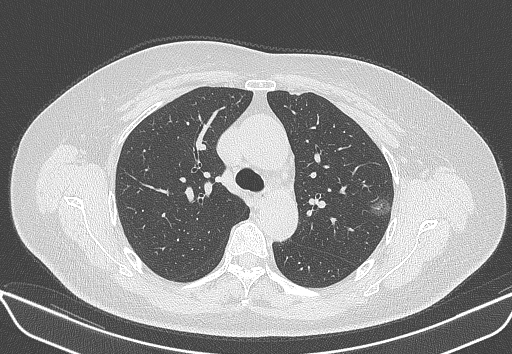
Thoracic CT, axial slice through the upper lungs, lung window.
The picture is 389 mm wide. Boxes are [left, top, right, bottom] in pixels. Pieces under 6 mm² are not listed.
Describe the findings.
There is a nodule in the upper left lung, measuring about 1.5 x 1.3 cm on this slice. Concerning for primary lung cancer.
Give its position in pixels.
Position: [371, 199, 389, 215].